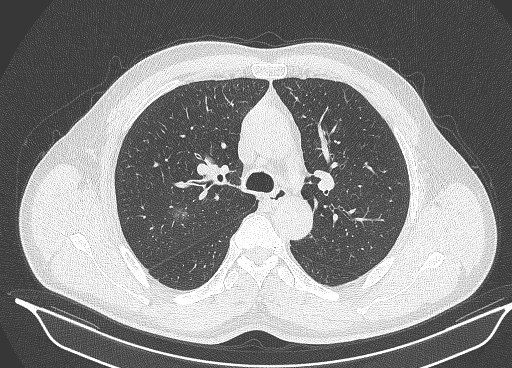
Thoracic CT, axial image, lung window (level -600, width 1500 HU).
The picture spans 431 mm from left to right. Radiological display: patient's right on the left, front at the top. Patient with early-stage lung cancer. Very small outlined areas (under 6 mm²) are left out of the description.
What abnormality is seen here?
There is a nodule within the right lung, with aerated lung around it, measuring about 17 by 14 mm on this slice. This is the known early-stage lung cancer.